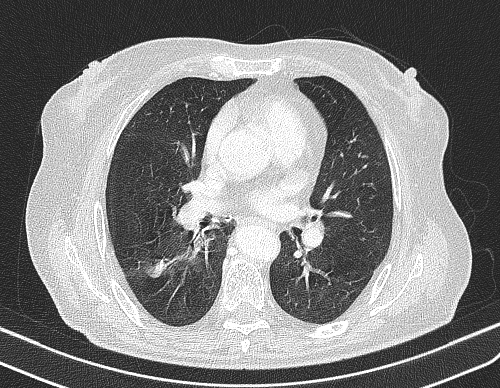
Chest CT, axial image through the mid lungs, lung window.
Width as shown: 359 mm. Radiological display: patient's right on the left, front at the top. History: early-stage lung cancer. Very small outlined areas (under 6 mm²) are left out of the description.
A solid nodule is seen in the mid right lung, surrounded by aerated lung, toward the back; it measures about 18 by 14 mm here. In keeping with the known early-stage lung cancer.